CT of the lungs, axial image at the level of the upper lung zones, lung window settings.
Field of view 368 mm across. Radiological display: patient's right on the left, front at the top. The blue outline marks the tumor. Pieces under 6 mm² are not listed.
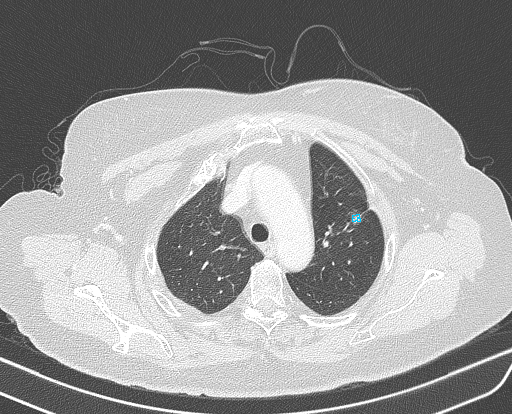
FINDINGS: There is a lesion in the upper left lung, surrounded by aerated lung, measuring about 6 x 4 mm on this slice. The tumor is larger on the slices below.